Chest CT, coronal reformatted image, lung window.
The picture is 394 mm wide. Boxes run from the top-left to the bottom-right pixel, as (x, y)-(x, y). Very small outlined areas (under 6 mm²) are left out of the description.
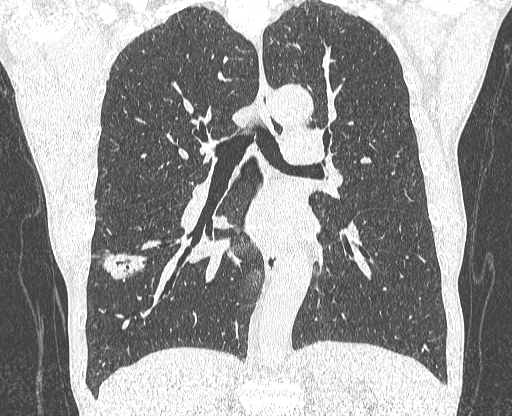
There is a mass within the lower right lung, with aerated lung around it, measuring about 35 by 25 mm on this plane. It lies within (104, 250)-(148, 281). Suspicious for primary lung cancer.